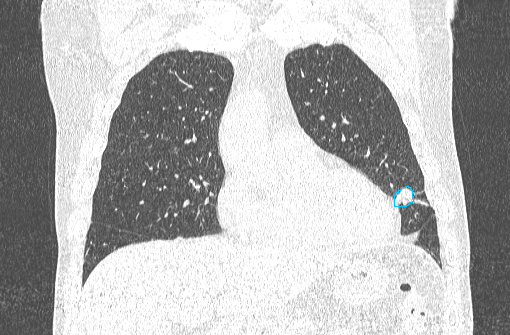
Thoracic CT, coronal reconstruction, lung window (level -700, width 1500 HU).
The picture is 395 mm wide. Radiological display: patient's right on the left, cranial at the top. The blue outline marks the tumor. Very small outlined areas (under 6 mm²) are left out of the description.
- Findings: Solid nodule within the lower left lung, about 1.8 x 1.4 cm in this plane.
- Impression: Concerning for primary lung cancer.